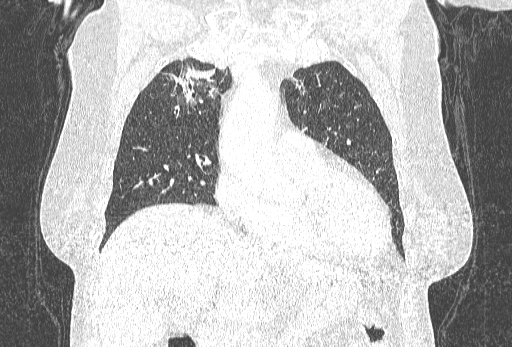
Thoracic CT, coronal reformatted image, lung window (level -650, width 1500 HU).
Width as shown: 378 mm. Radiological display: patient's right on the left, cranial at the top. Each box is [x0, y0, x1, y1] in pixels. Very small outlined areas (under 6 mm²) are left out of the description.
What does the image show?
This plane shows a mass in the upper right lung, surrounded by aerated lung, about 3.1 x 2.4 cm. Primary lung cancer should be considered.
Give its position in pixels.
Position: [173, 66, 214, 97].